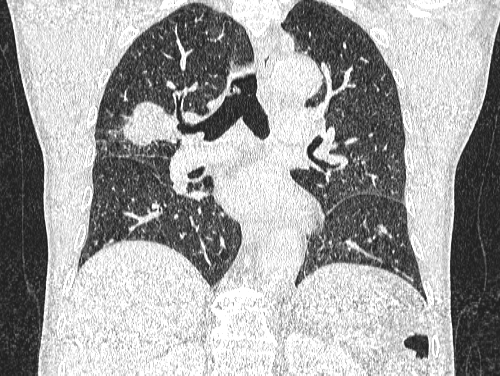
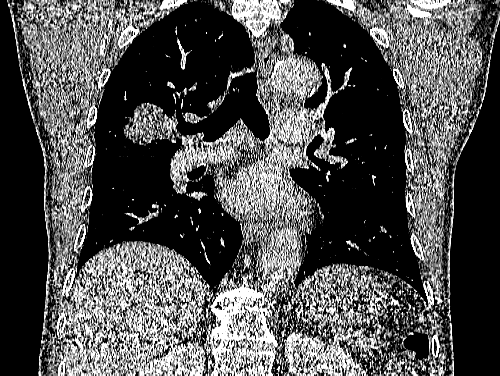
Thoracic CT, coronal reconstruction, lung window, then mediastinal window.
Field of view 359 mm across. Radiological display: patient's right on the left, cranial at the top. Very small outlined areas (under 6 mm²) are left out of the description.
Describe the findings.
Solid mass within the mid right lung, with aerated lung around it, about 44 by 38 mm in this plane. Primary lung cancer should be considered.
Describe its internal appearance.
It has a median density of about 25 HU.